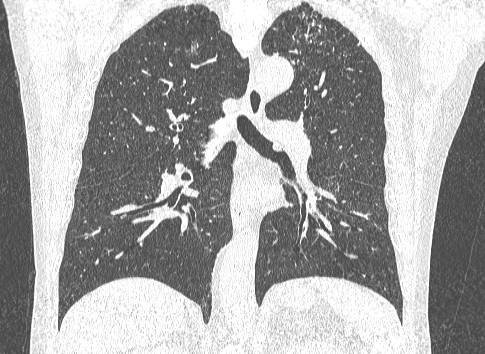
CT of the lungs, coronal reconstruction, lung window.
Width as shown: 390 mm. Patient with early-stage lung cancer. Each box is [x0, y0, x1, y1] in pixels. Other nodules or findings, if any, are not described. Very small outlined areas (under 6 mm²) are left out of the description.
A pure ground-glass nodule is seen within the upper right lung, with aerated lung around it; it measures about 15 by 13 mm here. It lies within [185, 40, 200, 56]. In keeping with the known early-stage lung cancer.